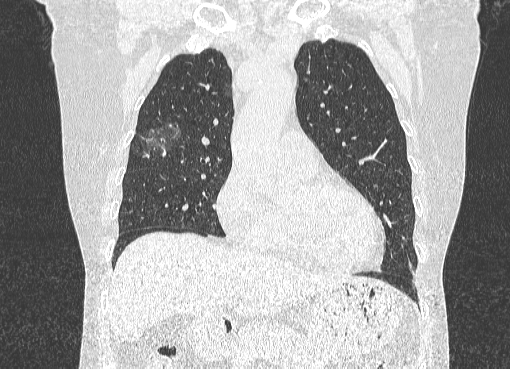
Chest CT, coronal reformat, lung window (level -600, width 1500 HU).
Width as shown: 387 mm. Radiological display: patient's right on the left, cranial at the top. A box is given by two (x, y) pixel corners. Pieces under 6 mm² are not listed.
- Findings: A mass is seen within the mid right lung, with aerated lung around it; it measures about 38 by 29 mm here.
- Position: (140, 124)-(182, 153).
- Impression: Suspicious for primary lung cancer.